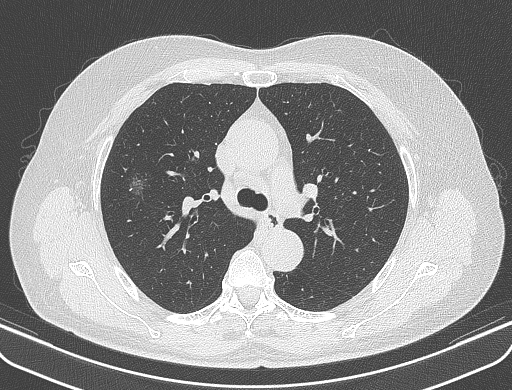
Thoracic CT, axial image at the level of the upper lung zones, lung window settings.
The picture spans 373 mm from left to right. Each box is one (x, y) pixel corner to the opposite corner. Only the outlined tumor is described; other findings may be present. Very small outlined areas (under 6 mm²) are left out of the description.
FINDINGS: This slice shows a ground-glass nodule within the upper right lung, with aerated lung around it, about 18 by 14 mm. Position: (128, 173) to (146, 196).
Conclusion: Primary lung cancer should be considered.